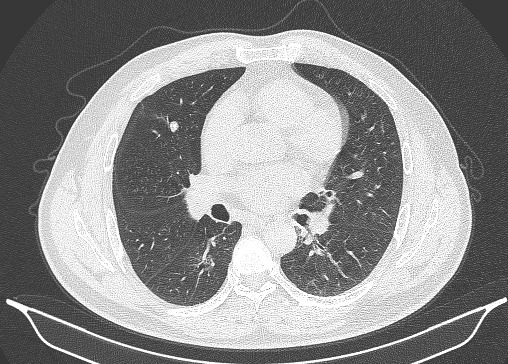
CT of the chest, series of 5 axial images, cranial to caudal, lung window.
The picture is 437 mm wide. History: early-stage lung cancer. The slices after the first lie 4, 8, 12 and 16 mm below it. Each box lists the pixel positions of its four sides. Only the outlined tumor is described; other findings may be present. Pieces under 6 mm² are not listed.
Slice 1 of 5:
A nodule is seen within the mid right lung, toward the back; it measures about 14 x 12 mm here. This slice lies near the upper end of the tumor. Location on the image: left=202, top=256, right=216, bottom=271.
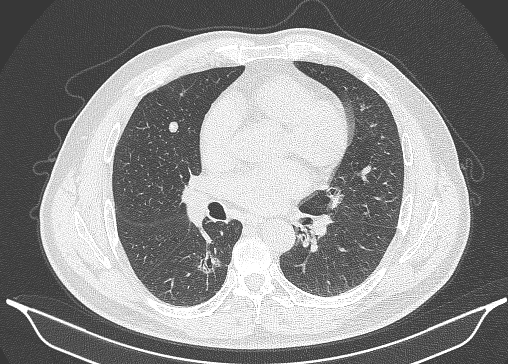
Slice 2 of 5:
The nodule measures about 22 by 20 mm here. Position: left=197, top=252, right=220, bottom=274.
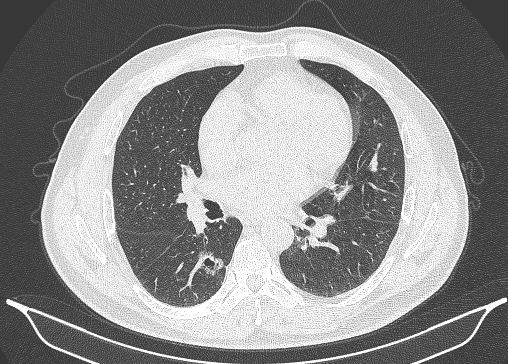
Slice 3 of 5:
At this level it is about 2.7 x 2.1 cm. Location on the image: left=194, top=252, right=224, bottom=275.
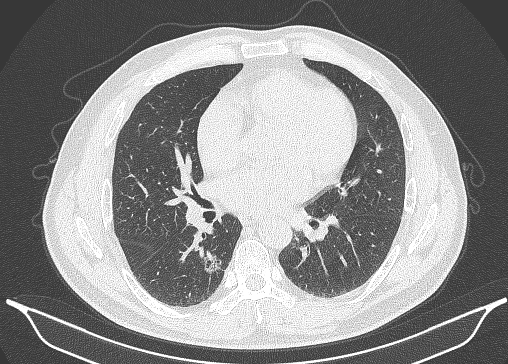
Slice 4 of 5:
It measures about 21 by 16 mm on this slice. It lies within left=203, top=250, right=221, bottom=273.
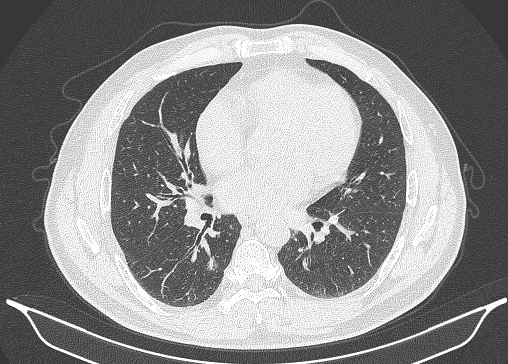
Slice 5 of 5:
At this level it is about 18 by 14 mm. Location on the image: left=206, top=254, right=221, bottom=272.
Impression: The nodule measures 2.7 x 2.1 cm at its widest and spans 22 mm craniocaudally. In keeping with the known early-stage lung cancer.